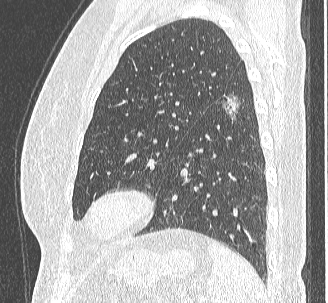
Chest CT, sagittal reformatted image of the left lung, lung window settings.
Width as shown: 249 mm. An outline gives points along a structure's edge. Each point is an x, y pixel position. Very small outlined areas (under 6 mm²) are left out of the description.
Description: A nodule is seen in the mid left lung, surrounded by aerated lung, toward the back; it measures about 2.3 x 1.7 cm here. Outline: 226,93 238,93 238,99 241,105 241,108 240,110 237,111 236,120 229,120 225,114 225,111 221,110 221,103 222,100 226,99.
Impression: Concerning for primary lung cancer.